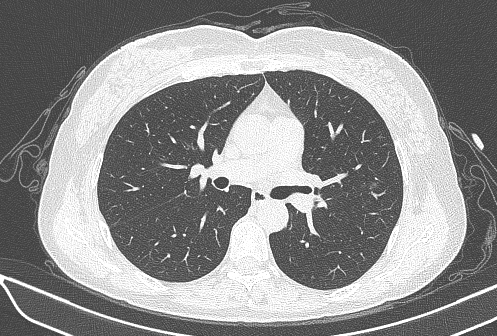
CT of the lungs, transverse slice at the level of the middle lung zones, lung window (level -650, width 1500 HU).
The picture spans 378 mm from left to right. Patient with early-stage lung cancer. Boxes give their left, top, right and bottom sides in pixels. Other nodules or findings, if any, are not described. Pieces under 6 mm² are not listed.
A nodule is seen in the mid left lung, surrounded by aerated lung; it measures about 14 x 6 mm here. This slice lies near the upper end of the tumor. Location on the image: left=361, top=182, right=378, bottom=189.